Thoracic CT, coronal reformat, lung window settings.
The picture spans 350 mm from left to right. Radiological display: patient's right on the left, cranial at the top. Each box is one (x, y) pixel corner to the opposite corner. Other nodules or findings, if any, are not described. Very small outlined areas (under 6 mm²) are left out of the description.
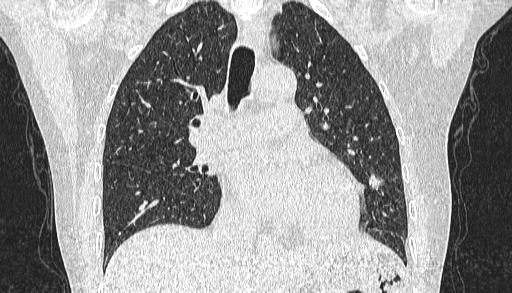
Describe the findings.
Nodule within the lower left lung, with aerated lung around it, about 1.1 x 1.0 cm in this plane. Concerning for primary lung cancer.
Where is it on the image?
Its bounding box is (368, 174) to (382, 188).